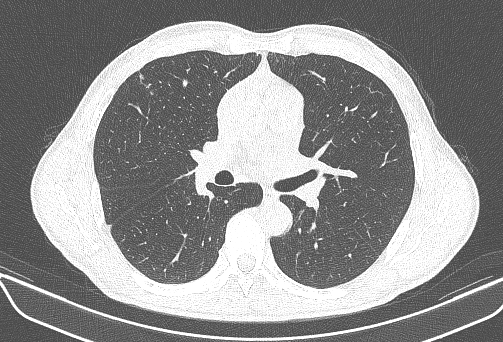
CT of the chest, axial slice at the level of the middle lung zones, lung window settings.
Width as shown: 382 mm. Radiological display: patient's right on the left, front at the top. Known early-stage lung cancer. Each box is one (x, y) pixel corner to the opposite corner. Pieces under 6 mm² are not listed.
FINDINGS: Two separate areas of tumor are outlined on this slice. The tumor lies within the mid right lung, with aerated lung around it, anteriorly. Part 1 measures about 12 by 6 mm. Part 2 measures about 5 by 5 mm. The tumor is larger on the slices below. Part 1. Location on the image: (141, 75) to (150, 88). Part 2. Location on the image: (150, 89) to (155, 94).